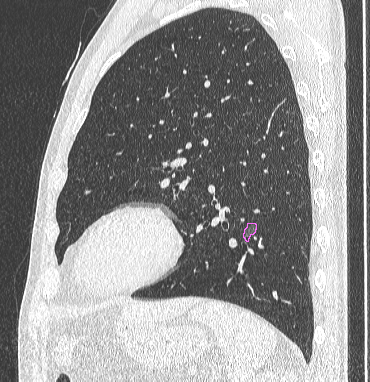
CT of the lungs, sagittal reformatted image of the left lung, lung window settings.
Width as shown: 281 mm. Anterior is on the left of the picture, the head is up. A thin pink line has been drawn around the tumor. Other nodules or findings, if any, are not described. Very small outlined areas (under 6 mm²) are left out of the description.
- Findings: Nodule in the lower left lung, surrounded by aerated lung, toward the back, about 14 by 7 mm in this plane.
- Impression: Concerning for primary lung cancer.